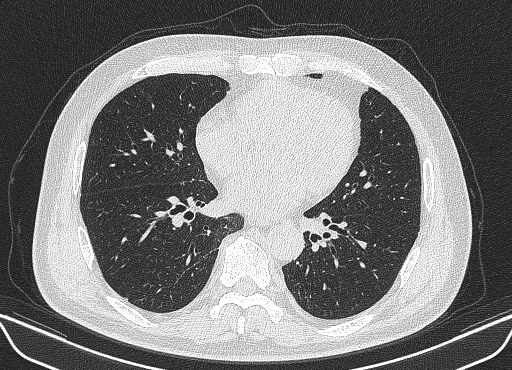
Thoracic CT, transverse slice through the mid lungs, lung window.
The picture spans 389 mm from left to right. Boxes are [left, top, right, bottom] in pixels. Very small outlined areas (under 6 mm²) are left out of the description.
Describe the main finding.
This slice shows a nodule in the mid right lung, surrounded by aerated lung, about 9 x 6 mm. This slice lies near the lower end of the tumor.
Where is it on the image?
Location on the image: [143, 207, 153, 215].